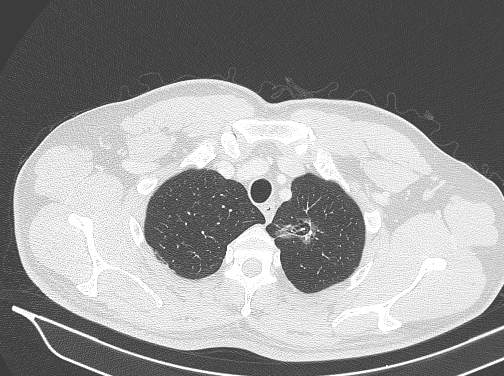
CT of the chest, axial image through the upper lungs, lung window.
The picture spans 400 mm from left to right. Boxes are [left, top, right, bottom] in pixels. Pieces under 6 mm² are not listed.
This slice shows a mass within the upper left lung, about 33 by 23 mm. It lies within [277, 218, 316, 244]. Suspicious for primary lung cancer.